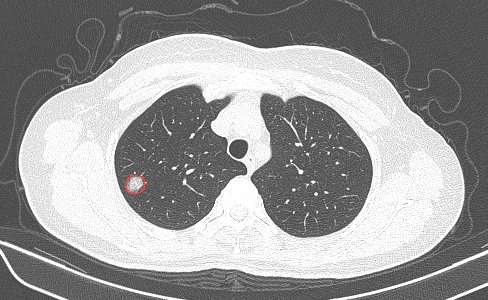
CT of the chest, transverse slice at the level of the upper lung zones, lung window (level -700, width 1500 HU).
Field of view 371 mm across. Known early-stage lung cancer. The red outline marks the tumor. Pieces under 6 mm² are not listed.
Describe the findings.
This slice shows a nodule in the upper right lung, surrounded by aerated lung, about 1.5 x 1.3 cm. In keeping with the known early-stage lung cancer.